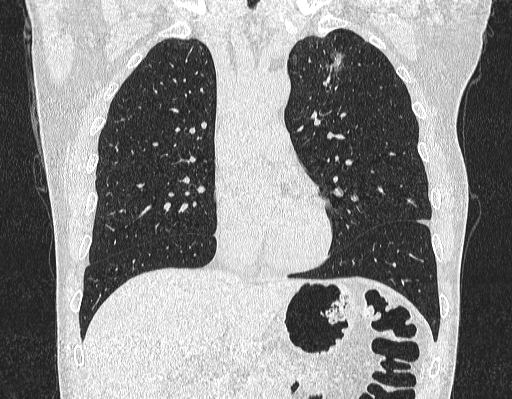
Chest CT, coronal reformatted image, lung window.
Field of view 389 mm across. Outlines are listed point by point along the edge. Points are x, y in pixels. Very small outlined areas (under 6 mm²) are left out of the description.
Findings: A nodule is seen in the upper left lung, surrounded by aerated lung; it measures about 28 x 14 mm here. Its edge follows (336, 50) (344, 51) (346, 54) (346, 58) (345, 62) (342, 64) (341, 70) (333, 71) (333, 77) (338, 80) (337, 85) (334, 85) (332, 82) (326, 81) (326, 75) (328, 70) (327, 61) (332, 58) (332, 53).
Conclusion: Concerning for primary lung cancer.